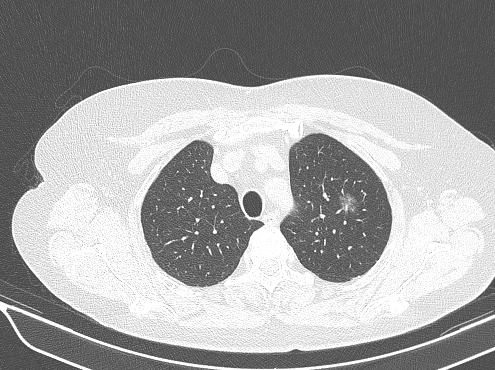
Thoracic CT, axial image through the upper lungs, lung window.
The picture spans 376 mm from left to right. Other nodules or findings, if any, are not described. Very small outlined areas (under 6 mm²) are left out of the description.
{"findings": "Nodule in the upper left lung, surrounded by aerated lung, about 18 x 17 mm in this plane.", "impression": "Concerning for primary lung cancer."}